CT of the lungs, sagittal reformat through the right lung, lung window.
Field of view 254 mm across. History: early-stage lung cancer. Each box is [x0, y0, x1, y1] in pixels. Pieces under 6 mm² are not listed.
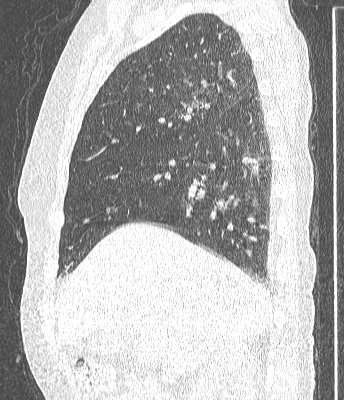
Findings: Solid nodule within the right lung, with aerated lung around it, posteriorly, about 14 by 10 mm in this plane. It lies within [245, 154, 259, 170].
Conclusion: This is the known early-stage lung cancer.